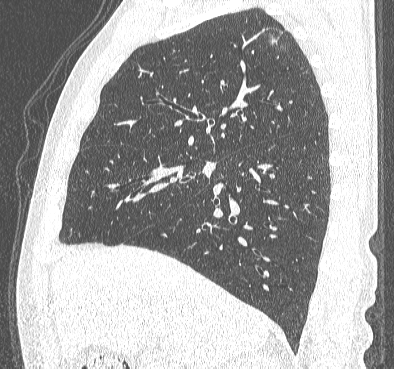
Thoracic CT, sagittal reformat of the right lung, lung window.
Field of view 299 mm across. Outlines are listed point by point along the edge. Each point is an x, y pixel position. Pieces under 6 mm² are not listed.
FINDINGS: A nodule is seen in the upper right lung, surrounded by aerated lung, posteriorly; it measures about 18 x 15 mm here. Outline: 273,32 284,33 284,41 287,46 286,50 276,49 274,50 269,45 269,36.
IMPRESSION: Primary lung cancer should be considered.